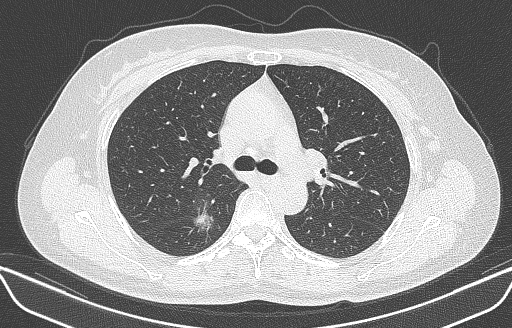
CT of the lungs, axial image, lung window (level -600, width 1500 HU).
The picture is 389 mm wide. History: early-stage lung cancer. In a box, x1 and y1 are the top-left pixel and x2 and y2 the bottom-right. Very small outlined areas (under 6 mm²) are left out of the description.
- Findings: This slice shows a nodule in the right lung, posteriorly, about 16 x 16 mm.
- Position: Its bounding box is x1=194 y1=210 x2=214 y2=230.
- Impression: In keeping with the known early-stage lung cancer.